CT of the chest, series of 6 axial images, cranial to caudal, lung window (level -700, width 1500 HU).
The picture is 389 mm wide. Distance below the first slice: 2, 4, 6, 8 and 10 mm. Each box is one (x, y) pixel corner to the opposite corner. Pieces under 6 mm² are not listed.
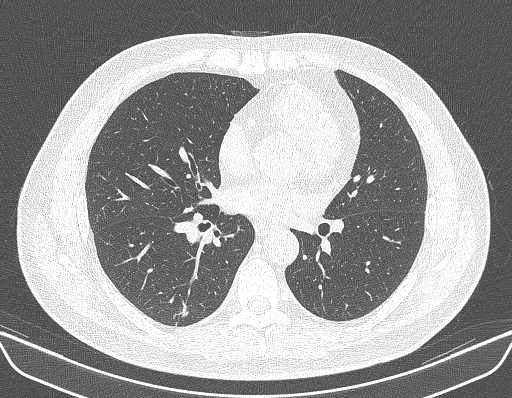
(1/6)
A nodule is seen in the mid right lung, surrounded by aerated lung, posteriorly; it measures about 14 by 10 mm here. Position: (175, 305) to (191, 318).
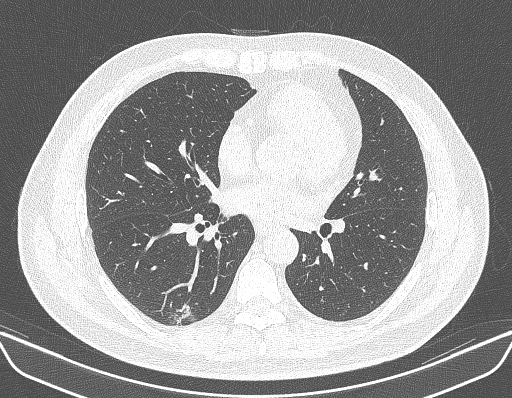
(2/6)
A nodule is seen in the right lung, surrounded by aerated lung, toward the back; it measures about 1.9 x 1.1 cm here. Its bounding box is (169, 304) to (192, 324).
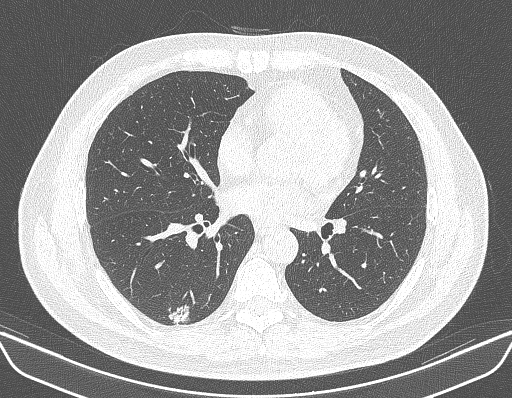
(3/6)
There is a nodule in the right lung, toward the back, measuring about 1.9 x 1.4 cm on this slice. Location on the image: (168, 304) to (191, 325).
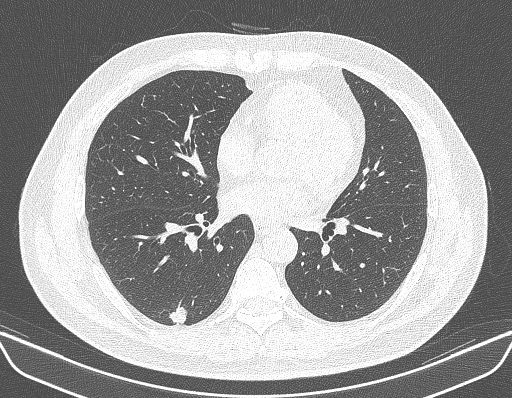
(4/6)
At this level it is about 17 by 16 mm. It lies within (169, 305) to (189, 326).
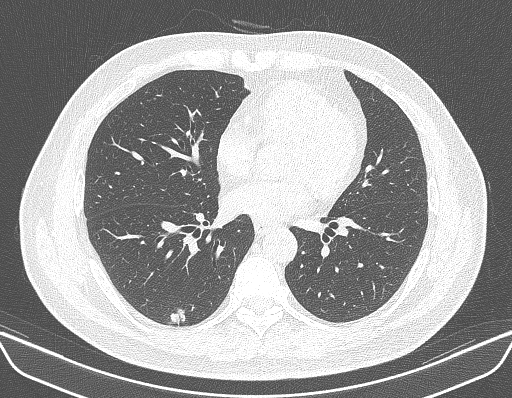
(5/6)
It measures about 1.5 x 1.3 cm on this slice. It lies within (169, 308) to (186, 325).
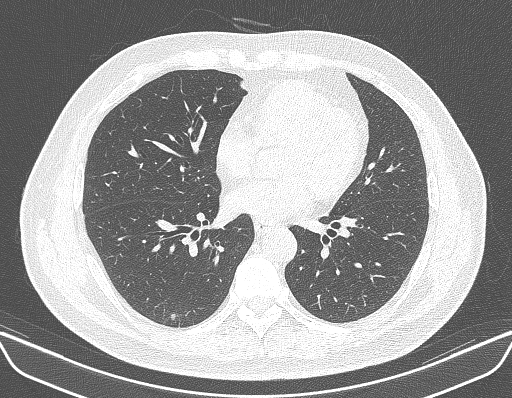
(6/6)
A nodule is seen in the right lung, surrounded by aerated lung, toward the back; it measures about 12 x 9 mm here. Its bounding box is (170, 313) to (185, 321).
Conclusion: Nodule measuring 1.9 x 1.4 cm on its widest slice and 14 mm from top to bottom, volume about 1.6 mL. Concerning for primary lung cancer.